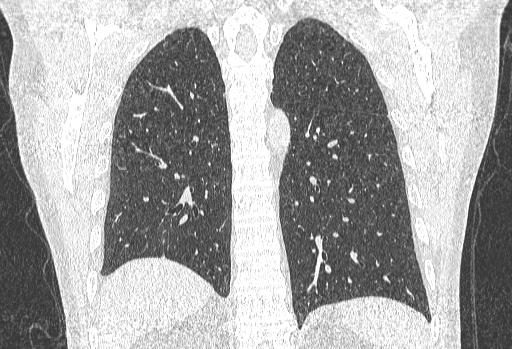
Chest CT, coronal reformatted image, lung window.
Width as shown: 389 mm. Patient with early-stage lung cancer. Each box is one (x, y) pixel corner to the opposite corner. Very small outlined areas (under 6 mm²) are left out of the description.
{"findings": "This plane shows a nodule in the lower left lung, about 8 x 7 mm. Only the margin of the tumor lies in this plane.", "position": "It lies within (291, 200) to (300, 206)."}